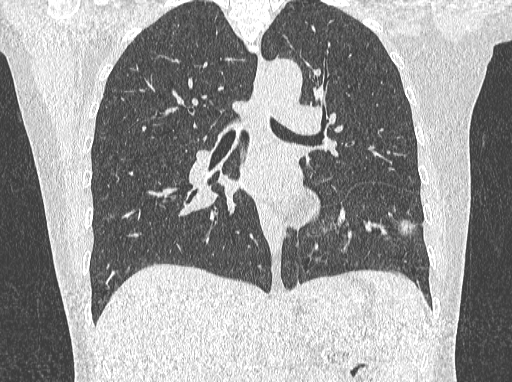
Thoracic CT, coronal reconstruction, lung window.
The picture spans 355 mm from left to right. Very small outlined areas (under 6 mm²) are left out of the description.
FINDINGS: There is a nodule in the lower left lung, surrounded by aerated lung, measuring about 19 x 16 mm on this plane.
Impression: Primary lung cancer should be considered.